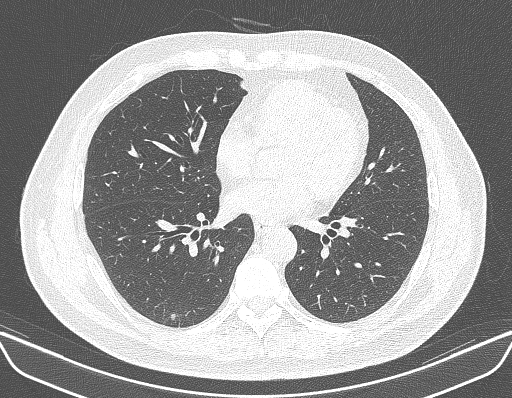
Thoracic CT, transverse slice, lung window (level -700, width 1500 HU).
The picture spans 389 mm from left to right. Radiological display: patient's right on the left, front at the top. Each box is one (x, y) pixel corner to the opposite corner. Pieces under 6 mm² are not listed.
On this image: Nodule in the right lung, surrounded by aerated lung, posteriorly, about 12 x 9 mm in this plane. Location on the image: (170, 313) to (185, 321).
Impression: Concerning for primary lung cancer.